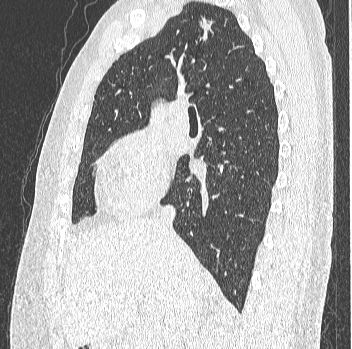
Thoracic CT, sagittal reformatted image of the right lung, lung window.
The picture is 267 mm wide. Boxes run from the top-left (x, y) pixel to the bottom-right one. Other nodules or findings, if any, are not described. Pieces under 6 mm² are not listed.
- Findings: Solid nodule in the upper right lung, surrounded by aerated lung, about 15 x 12 mm in this plane.
- Position: Its bounding box is (200, 18) to (213, 35).
- Impression: Suspicious for primary lung cancer.